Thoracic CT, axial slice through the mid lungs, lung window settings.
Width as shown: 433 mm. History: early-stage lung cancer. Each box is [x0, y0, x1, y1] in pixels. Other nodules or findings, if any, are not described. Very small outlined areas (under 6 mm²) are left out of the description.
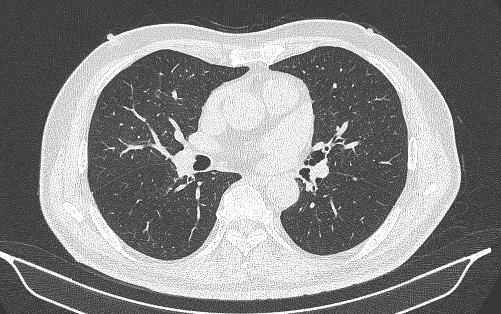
FINDINGS: This slice shows a nodule within the mid right lung, with aerated lung around it, toward the front, about 1.1 x 1.0 cm. Position: [155, 90, 166, 100].
Impression: This is the known early-stage lung cancer.